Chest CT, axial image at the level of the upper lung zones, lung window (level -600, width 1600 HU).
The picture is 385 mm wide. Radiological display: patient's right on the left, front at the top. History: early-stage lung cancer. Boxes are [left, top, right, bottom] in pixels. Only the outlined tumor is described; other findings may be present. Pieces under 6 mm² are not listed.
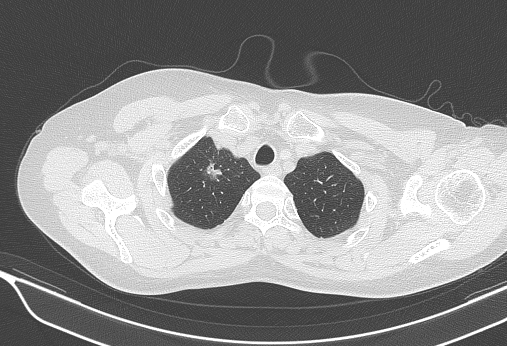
There is a nodule in the upper right lung, surrounded by aerated lung, measuring about 1.4 x 1.2 cm on this slice. It lies within [206, 161, 222, 178]. This is the known early-stage lung cancer.